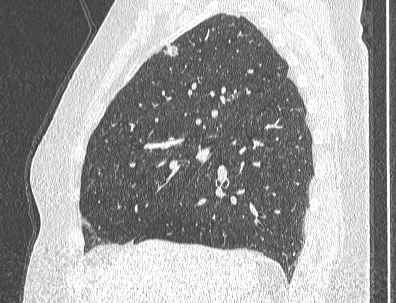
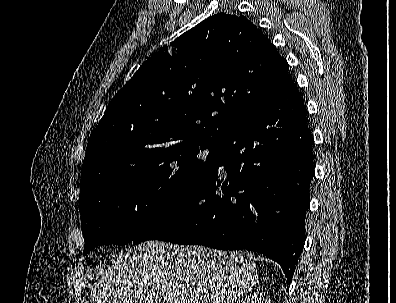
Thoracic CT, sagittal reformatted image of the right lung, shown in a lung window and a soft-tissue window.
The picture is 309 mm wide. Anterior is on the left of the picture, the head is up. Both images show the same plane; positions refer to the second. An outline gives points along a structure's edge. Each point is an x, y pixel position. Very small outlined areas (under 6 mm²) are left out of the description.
Description: Nodule within the upper right lung, anteriorly, about 16 x 11 mm in this plane. Its outline runs through 173,44 175,45 180,44 178,54 174,55 173,57 170,57 167,54 164,54 164,49 166,49 169,45.
Summary: Primary lung cancer should be considered.